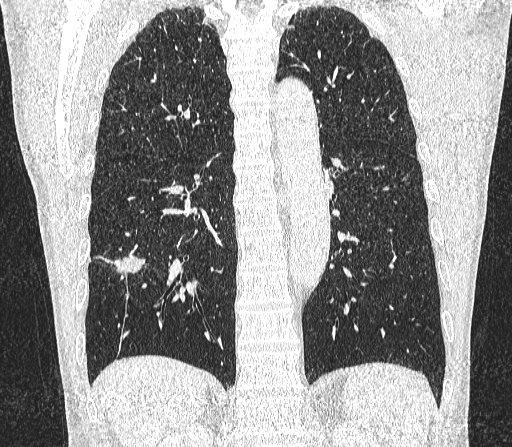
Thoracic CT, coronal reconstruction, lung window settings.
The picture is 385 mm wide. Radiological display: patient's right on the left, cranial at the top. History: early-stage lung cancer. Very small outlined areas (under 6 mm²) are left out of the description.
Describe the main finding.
This plane shows a solid nodule within the lower right lung, with aerated lung around it, about 22 x 18 mm. This is the known early-stage lung cancer.